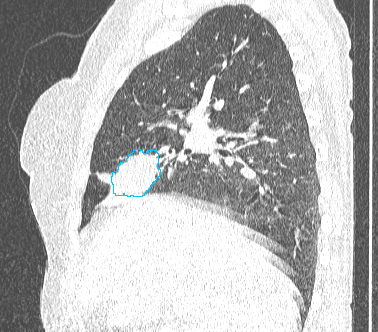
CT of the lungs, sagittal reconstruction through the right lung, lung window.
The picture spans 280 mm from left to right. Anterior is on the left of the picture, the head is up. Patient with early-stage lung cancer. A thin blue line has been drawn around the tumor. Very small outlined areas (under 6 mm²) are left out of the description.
FINDINGS: There is a solid mass in the right lung, anteriorly, measuring about 44 by 28 mm on this plane.
IMPRESSION: This is the known early-stage lung cancer.